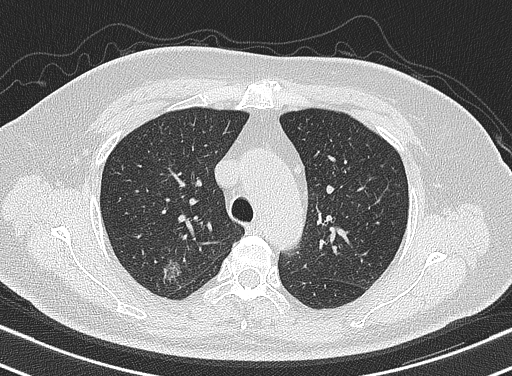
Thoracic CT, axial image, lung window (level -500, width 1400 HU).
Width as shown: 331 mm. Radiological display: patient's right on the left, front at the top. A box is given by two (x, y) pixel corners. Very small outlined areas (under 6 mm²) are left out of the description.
Findings: This slice shows a nodule in the right lung, surrounded by aerated lung, toward the back, about 14 x 12 mm. Position: (163, 261)-(181, 280).
Conclusion: Primary lung cancer should be considered.